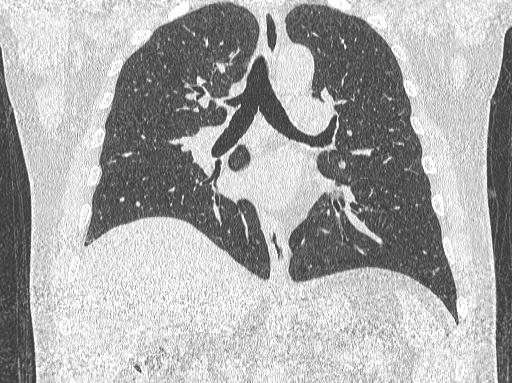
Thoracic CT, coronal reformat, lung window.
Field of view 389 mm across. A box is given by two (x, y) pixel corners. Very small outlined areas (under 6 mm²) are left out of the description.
Nodule within the upper right lung, about 13 by 10 mm in this plane. Position: (214, 61)-(226, 74). Suspicious for primary lung cancer.